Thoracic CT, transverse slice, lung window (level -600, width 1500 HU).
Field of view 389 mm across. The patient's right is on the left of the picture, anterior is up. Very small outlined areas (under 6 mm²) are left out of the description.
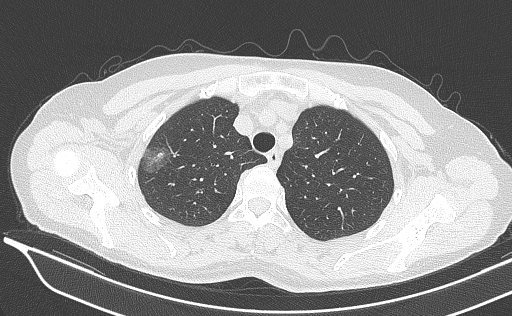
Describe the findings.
A nodule is seen within the upper right lung; it measures about 23 by 21 mm here. Concerning for primary lung cancer.